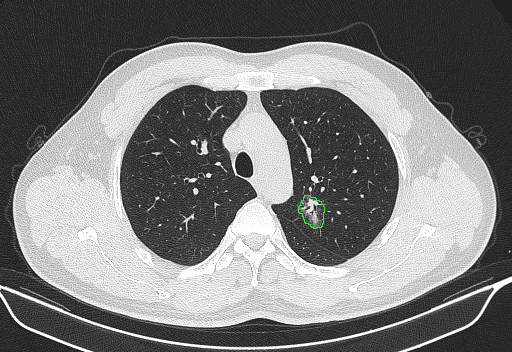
CT of the lungs, axial image, lung window (level -500, width 1400 HU).
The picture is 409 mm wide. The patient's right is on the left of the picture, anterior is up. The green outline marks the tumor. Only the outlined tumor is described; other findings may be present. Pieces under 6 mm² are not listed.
{"findings": "A nodule is seen within the upper left lung, with aerated lung around it; it measures about 28 x 19 mm here.", "impression": "Primary lung cancer should be considered."}